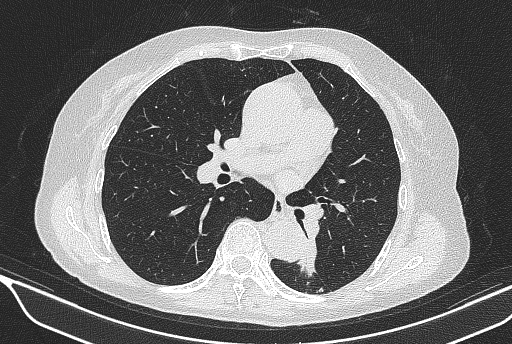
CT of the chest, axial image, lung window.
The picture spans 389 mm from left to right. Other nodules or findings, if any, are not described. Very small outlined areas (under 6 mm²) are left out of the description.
On this image: This slice shows a mass within the mid left lung, posteriorly, about 4.7 x 2.0 cm.
IMPRESSION: Primary lung cancer should be considered.